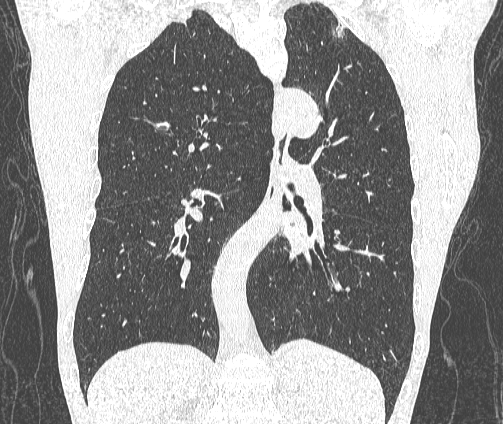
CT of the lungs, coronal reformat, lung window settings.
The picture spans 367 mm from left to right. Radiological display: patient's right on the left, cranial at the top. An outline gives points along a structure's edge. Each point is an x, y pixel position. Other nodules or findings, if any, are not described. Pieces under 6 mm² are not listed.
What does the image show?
Nodule within the upper left lung, about 16 x 14 mm in this plane. Suspicious for primary lung cancer.
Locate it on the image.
Its outline runs through (339, 22) (341, 22) (344, 26) (343, 32) (344, 33) (345, 31) (348, 31) (348, 35) (343, 43) (341, 43) (337, 39) (331, 39) (333, 26) (337, 26).